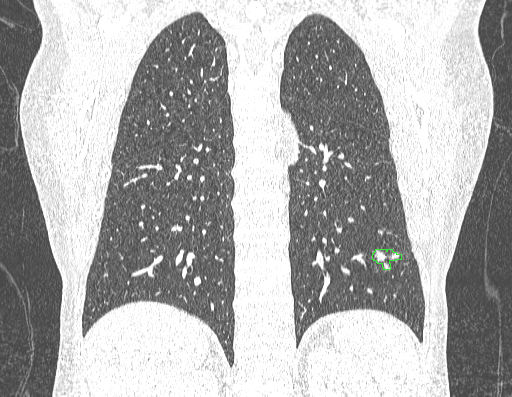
CT of the chest, coronal reformatted image, lung window settings.
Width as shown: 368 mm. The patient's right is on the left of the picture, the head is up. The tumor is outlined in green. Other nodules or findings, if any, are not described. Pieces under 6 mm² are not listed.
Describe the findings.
A nodule is seen in the lower left lung, surrounded by aerated lung; it measures about 20 by 14 mm here. Concerning for primary lung cancer.